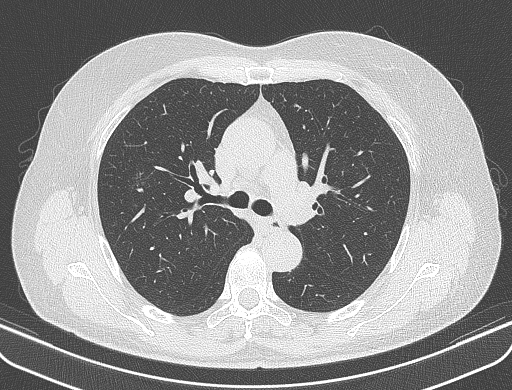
Chest CT, axial slice, lung window.
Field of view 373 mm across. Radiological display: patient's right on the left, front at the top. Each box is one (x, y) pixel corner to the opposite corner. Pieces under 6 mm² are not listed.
Findings: The outlined tumor is cut in two separate parts on this slice. The tumor lies in the right lung, surrounded by aerated lung. Part 1 measures about 16 by 10 mm. Part 2 measures about 5 x 5 mm. Part 1. Location on the image: (132, 170) to (145, 191). Part 2. Position: (145, 174) to (150, 180).
IMPRESSION: Concerning for primary lung cancer.